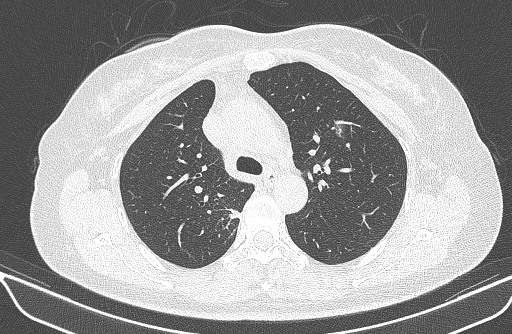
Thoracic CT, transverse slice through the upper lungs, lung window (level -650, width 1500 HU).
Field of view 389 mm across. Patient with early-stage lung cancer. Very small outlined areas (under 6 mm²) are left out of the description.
This slice shows a nodule within the upper left lung, with aerated lung around it, about 17 by 11 mm. In keeping with the known early-stage lung cancer.